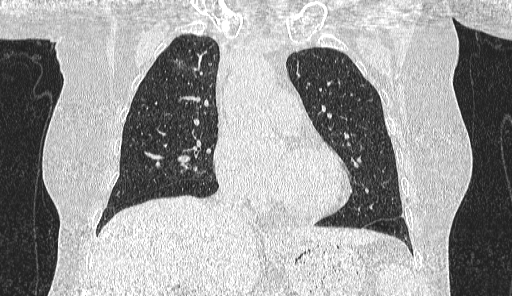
Thoracic CT, coronal reformat, lung window (level -500, width 1400 HU).
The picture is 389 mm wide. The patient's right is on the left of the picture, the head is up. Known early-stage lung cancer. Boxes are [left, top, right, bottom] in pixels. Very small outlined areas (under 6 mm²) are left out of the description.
{"findings": "Nodule in the upper right lung, surrounded by aerated lung, about 13 by 11 mm in this plane.", "position": "It lies within [175, 58, 187, 73].", "impression": "This is the known early-stage lung cancer."}